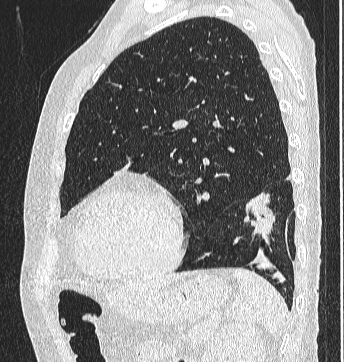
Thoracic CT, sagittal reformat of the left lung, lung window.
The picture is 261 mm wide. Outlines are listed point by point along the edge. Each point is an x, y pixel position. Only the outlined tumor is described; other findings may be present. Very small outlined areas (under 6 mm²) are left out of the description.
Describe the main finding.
There is a mass in the lower left lung, surrounded by aerated lung, toward the back, measuring about 3.2 x 2.0 cm on this plane. This plane passes near the tumor's edge.
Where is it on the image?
Its outline runs through 258,193 261,193 264,197 268,197 270,199 270,204 265,209 273,213 271,223 272,231 267,231 265,233 258,233 257,230 250,225 250,220 255,217 255,211 253,208 252,210 247,208 247,203.